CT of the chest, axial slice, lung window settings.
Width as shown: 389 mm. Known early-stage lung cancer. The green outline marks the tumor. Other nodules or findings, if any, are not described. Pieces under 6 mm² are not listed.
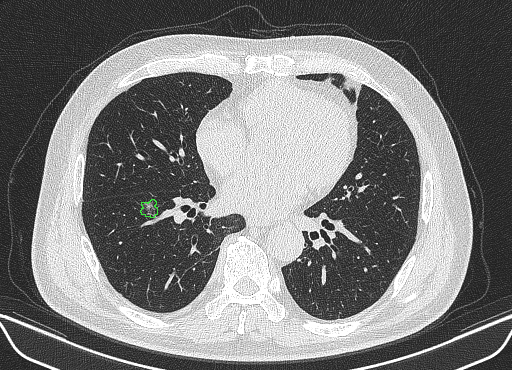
A nodule is seen in the mid right lung, surrounded by aerated lung; it measures about 14 x 14 mm here. In keeping with the known early-stage lung cancer.